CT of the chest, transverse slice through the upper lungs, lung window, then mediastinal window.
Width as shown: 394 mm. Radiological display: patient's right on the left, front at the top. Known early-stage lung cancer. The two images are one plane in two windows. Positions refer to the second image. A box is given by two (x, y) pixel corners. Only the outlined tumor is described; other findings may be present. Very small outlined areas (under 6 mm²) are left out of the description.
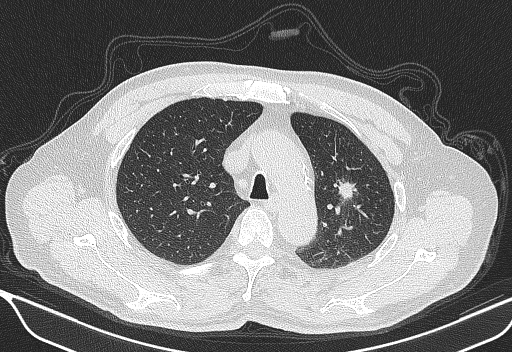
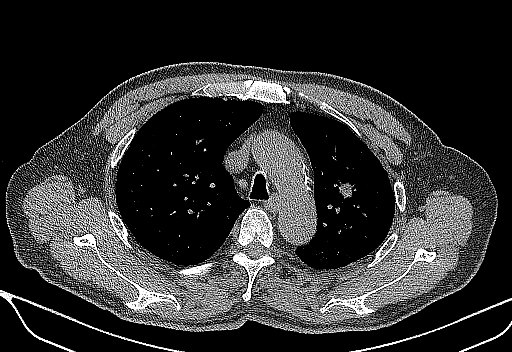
Findings: This slice shows a solid nodule in the upper left lung, surrounded by aerated lung, about 15 by 14 mm. Its bounding box is (338, 181)-(356, 198).
Summary: In keeping with the known early-stage lung cancer.